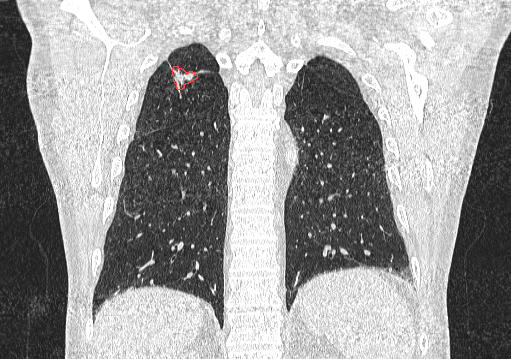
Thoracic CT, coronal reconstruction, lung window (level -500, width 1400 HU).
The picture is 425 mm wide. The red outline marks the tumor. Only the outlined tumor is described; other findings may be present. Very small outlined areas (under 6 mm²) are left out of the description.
Description: This plane shows a solid nodule in the upper right lung, surrounded by aerated lung, about 21 by 17 mm.
Impression: Concerning for primary lung cancer.